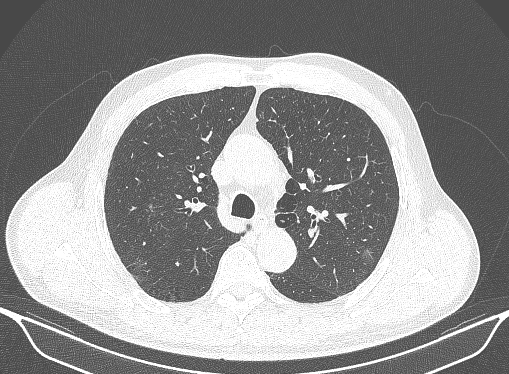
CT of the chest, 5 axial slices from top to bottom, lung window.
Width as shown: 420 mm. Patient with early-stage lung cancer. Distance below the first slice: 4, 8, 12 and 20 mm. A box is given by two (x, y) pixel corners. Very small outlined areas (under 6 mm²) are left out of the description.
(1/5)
The outlined tumor is cut in two separate parts on this slice. The tumor lies in the right lung, surrounded by aerated lung, toward the back. Part 1 measures about 1.9 x 1.4 cm. Part 2 measures about 5 by 5 mm. Part 1. It lies within (129, 253)-(144, 274). Part 2. Position: (131, 251)-(136, 256).
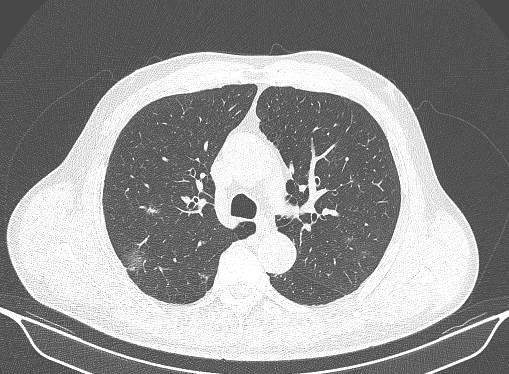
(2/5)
Nodule in the right lung, surrounded by aerated lung, posteriorly, about 2.1 x 1.9 cm in this plane.
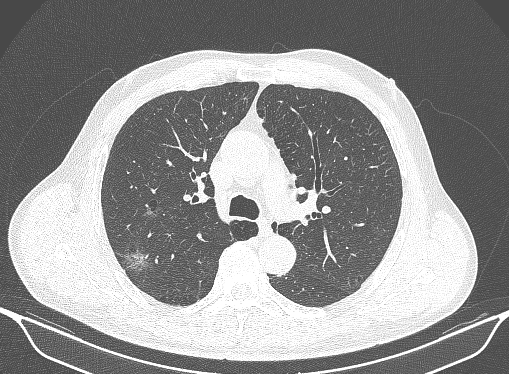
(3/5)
At this level it is about 2.2 x 1.8 cm.
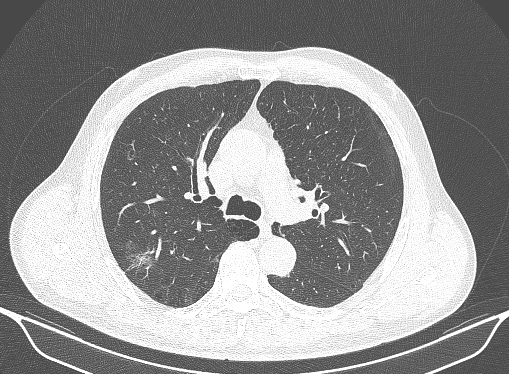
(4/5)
It measures about 25 x 20 mm on this slice.
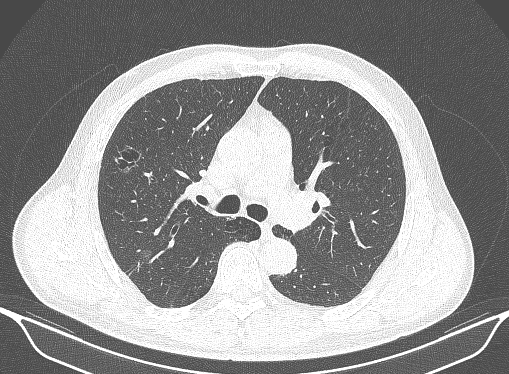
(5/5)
There is a nodule within the mid right lung, with aerated lung around it, posteriorly, measuring about 1.3 x 1.0 cm on this slice. It lies within (137, 249)-(151, 263).
Conclusion: The nodule measures 25 x 20 mm at its widest and spans 26 mm craniocaudally. This is the known early-stage lung cancer.